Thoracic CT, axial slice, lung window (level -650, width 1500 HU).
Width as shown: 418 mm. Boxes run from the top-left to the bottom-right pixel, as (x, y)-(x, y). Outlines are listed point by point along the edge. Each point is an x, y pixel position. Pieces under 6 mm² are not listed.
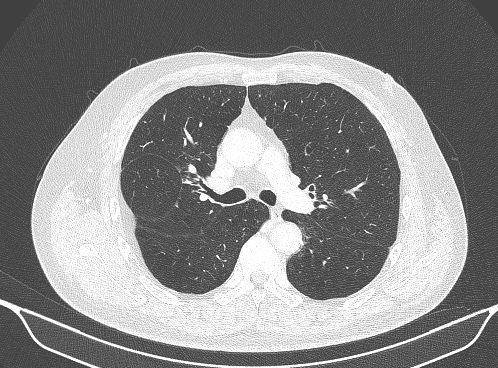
Findings: The outlined tumor is cut in two separate parts on this slice. The tumor lies within the mid right lung, with aerated lung around it. Part 1 measures about 34 by 13 mm. Part 2 measures about 7 by 5 mm. The tumor is larger on the slices above. Part 1. Its edge follows (173, 153) (176, 157) (181, 158) (187, 164) (187, 167) (184, 171) (186, 172) (187, 177) (190, 180) (190, 183) (188, 189) (186, 190) (183, 190) (180, 187) (181, 180) (179, 179) (178, 174) (181, 171) (177, 167) (173, 167). Part 2. Position: (157, 151)-(163, 157).